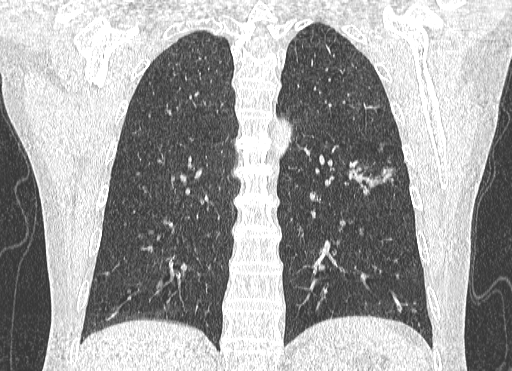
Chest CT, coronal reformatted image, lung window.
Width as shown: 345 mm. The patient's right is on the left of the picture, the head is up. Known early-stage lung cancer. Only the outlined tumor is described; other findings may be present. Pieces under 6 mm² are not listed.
On this image: A nodule is seen in the mid left lung, surrounded by aerated lung; it measures about 22 by 14 mm here.
IMPRESSION: This is the known early-stage lung cancer.